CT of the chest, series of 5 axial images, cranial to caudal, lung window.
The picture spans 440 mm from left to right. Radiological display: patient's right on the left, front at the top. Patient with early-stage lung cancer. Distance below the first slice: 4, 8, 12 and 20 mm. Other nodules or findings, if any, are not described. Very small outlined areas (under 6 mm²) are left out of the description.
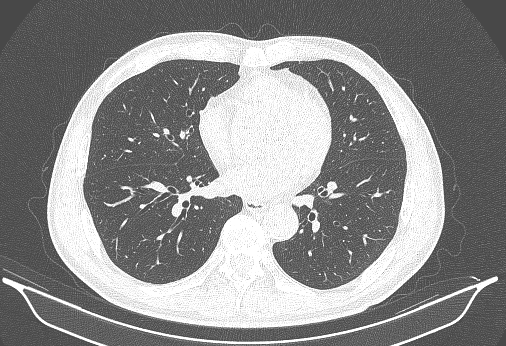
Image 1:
Nodule within the right lung, with aerated lung around it, about 17 x 10 mm in this plane. This slice lies near the upper end of the tumor.
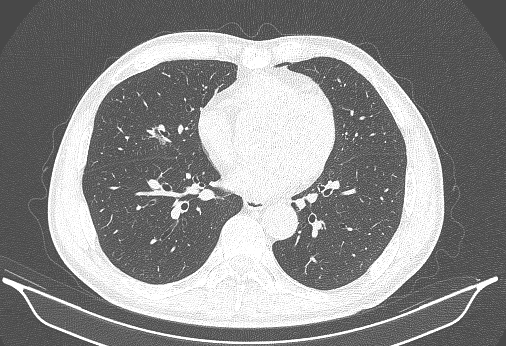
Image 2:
The nodule measures about 21 x 18 mm here.
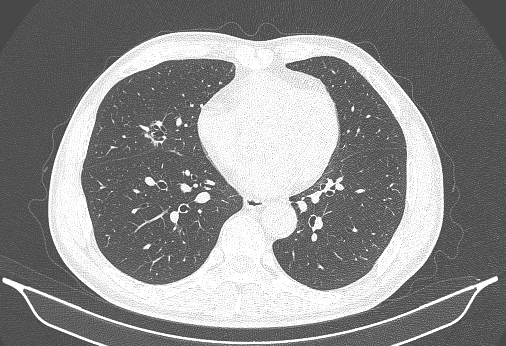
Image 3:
It measures about 24 by 21 mm on this slice.
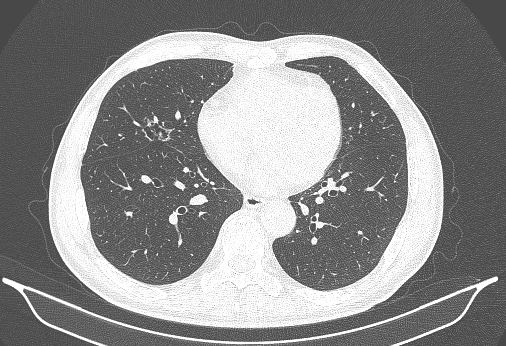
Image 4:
There is a nodule in the lower right lung, surrounded by aerated lung, measuring about 26 by 21 mm on this slice.
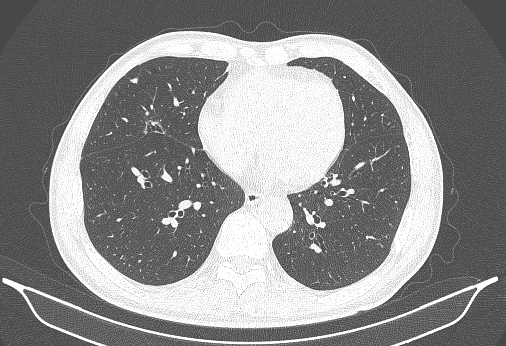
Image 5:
At this level it is about 2.1 x 1.7 cm.
Impression: The nodule measures 26 by 21 mm at its widest and spans 28 mm craniocaudally. In keeping with the known early-stage lung cancer.